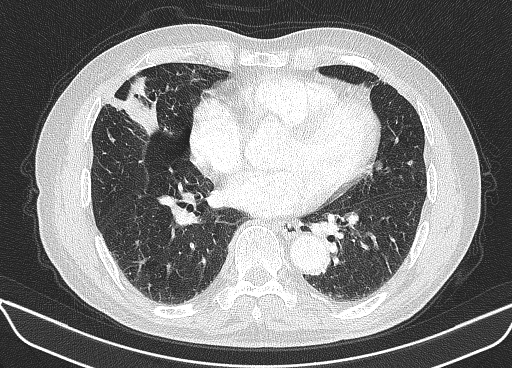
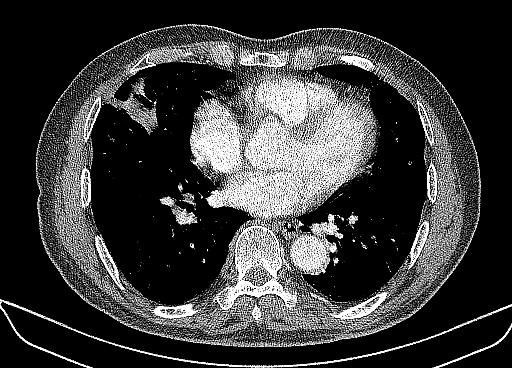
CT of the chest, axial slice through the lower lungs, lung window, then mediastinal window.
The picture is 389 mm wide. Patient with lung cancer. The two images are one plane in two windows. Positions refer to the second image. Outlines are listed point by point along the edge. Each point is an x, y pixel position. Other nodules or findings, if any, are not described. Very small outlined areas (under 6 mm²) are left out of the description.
There is a lesion in the lower right lung, toward the front, measuring about 17 x 13 mm on this slice. The tumor is larger on the slices above. It has a median attenuation of about 30 HU. Outline: 139,117 151,117 156,119 157,121 156,129 151,132 142,130 136,124 136,120.